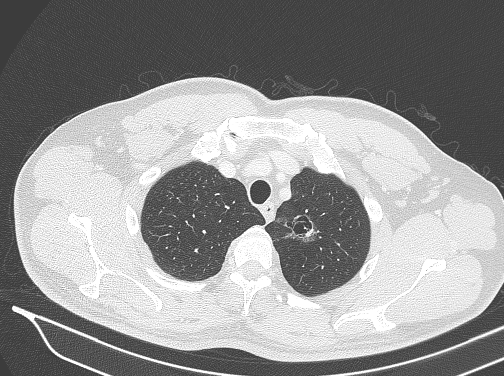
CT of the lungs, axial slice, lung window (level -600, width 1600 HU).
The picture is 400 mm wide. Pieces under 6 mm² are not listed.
FINDINGS: There is a mass in the upper left lung, measuring about 31 by 25 mm on this slice.
Impression: Primary lung cancer should be considered.